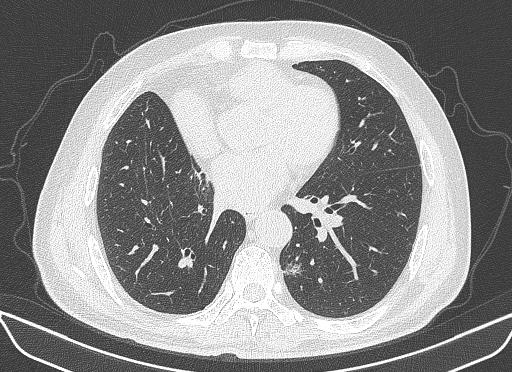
Chest CT, axial slice, lung window (level -600, width 1500 HU).
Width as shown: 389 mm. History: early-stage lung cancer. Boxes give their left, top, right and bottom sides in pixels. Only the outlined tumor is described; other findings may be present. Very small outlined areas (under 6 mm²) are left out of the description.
Description: There is a nodule in the left lung, toward the back, measuring about 16 x 13 mm on this slice. It lies within left=285, top=261, right=305, bottom=276.
Summary: In keeping with the known early-stage lung cancer.